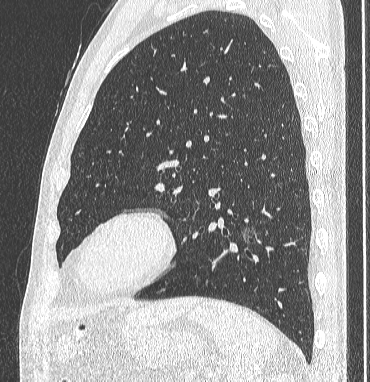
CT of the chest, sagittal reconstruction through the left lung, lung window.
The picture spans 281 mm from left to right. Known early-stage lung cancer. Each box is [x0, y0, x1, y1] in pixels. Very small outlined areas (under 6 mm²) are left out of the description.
There is a nodule within the lower left lung, with aerated lung around it, toward the back, measuring about 18 x 15 mm on this plane. It lies within [242, 224, 258, 244]. This is the known early-stage lung cancer.